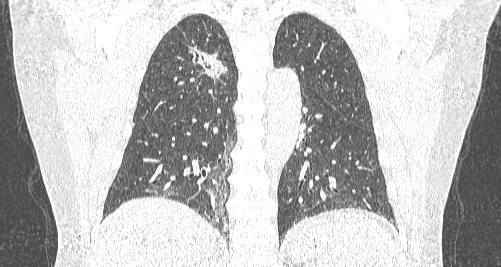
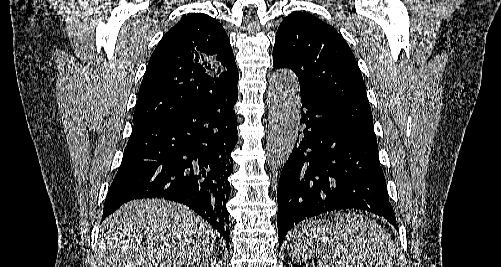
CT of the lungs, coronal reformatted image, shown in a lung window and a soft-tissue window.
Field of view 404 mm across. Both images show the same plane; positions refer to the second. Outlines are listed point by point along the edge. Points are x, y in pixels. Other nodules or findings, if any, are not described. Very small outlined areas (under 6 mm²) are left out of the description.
Description: Solid mass in the upper right lung, about 3.8 x 1.9 cm in this plane. Outline: 192,45 197,46 199,53 217,53 223,57 219,60 220,65 228,67 229,71 223,72 221,75 216,76 213,72 205,72 201,70 199,65 193,65 191,62 190,50.
Summary: Suspicious for primary lung cancer.